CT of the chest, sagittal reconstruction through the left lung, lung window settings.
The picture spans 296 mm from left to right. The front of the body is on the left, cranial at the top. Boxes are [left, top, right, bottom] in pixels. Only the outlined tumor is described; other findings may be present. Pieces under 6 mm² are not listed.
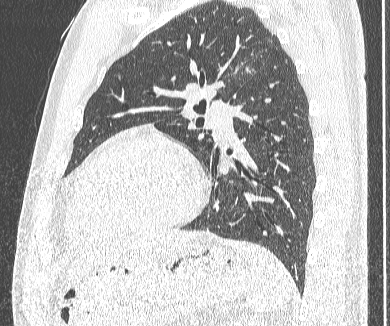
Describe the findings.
Two separate areas of tumor are outlined on this plane. The tumor lies in the upper left lung, surrounded by aerated lung. Part 1 measures about 6 x 5 mm. Part 2 measures about 4 x 3 mm. Only the margin of the tumor lies in this plane.
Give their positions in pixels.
Part 1. Location on the image: [235, 64, 240, 71]. Part 2. Its bounding box is [247, 70, 250, 73].